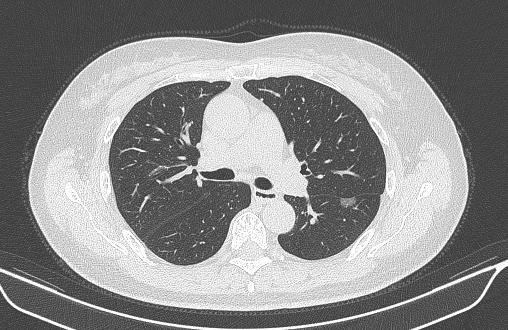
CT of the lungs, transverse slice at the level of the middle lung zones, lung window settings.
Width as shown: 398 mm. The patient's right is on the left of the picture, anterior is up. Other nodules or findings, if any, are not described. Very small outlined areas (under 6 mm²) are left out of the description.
A nodule is seen in the mid left lung, surrounded by aerated lung; it measures about 1.5 x 1.2 cm here. Concerning for primary lung cancer.